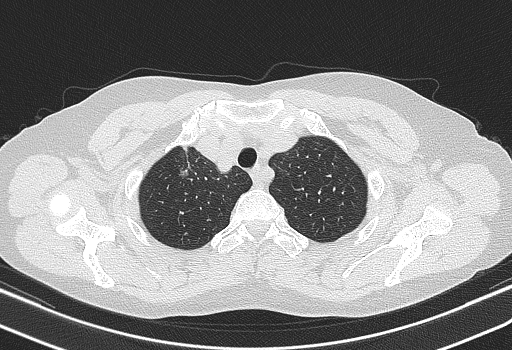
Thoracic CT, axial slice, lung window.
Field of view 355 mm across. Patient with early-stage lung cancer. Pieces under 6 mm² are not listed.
- Findings: Nodule in the upper right lung, surrounded by aerated lung, about 15 x 7 mm in this plane. This slice lies near the upper end of the tumor.